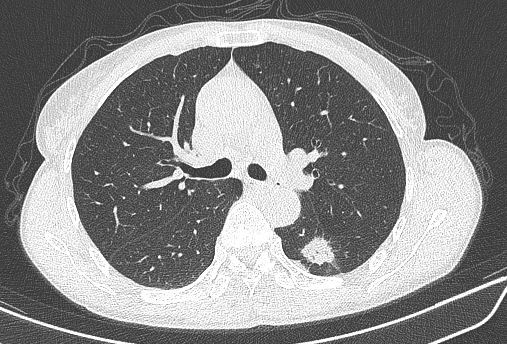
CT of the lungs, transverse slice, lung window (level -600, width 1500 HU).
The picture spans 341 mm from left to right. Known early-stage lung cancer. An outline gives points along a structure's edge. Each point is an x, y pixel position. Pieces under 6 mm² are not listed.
Description: There is a solid nodule in the mid left lung, surrounded by aerated lung, toward the back, measuring about 2.4 x 2.2 cm on this slice. Outline: (313, 234) (315, 234) (317, 237) (319, 235) (319, 238) (327, 241) (333, 249) (333, 260) (325, 261) (324, 264) (319, 268) (311, 261) (307, 262) (306, 260) (304, 260) (304, 256) (300, 252) (308, 241) (313, 239).
Summary: In keeping with the known early-stage lung cancer.